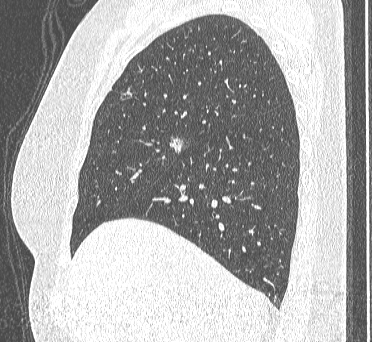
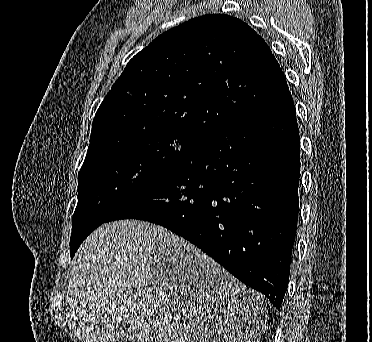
CT of the lungs, sagittal reformat of the right lung, shown in a lung window and a soft-tissue window.
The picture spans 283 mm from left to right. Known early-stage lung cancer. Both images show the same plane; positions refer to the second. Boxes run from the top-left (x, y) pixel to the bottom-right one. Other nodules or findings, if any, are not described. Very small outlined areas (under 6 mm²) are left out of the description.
Description: A nodule is seen within the mid right lung, with aerated lung around it; it measures about 15 x 12 mm here. Its bounding box is (169, 137) to (182, 153).
Impression: In keeping with the known early-stage lung cancer.